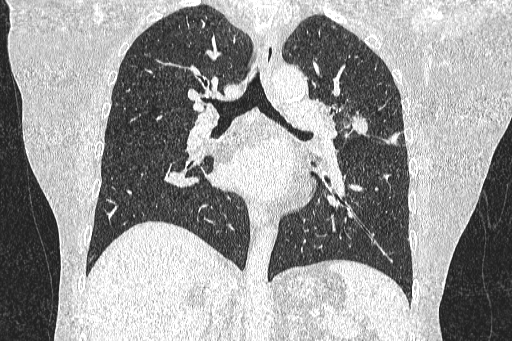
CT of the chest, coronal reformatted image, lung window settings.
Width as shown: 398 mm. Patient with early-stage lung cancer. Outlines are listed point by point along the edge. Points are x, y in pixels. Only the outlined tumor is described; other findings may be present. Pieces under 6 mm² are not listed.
FINDINGS: Solid nodule within the mid left lung, with aerated lung around it, about 2.5 x 2.2 cm in this plane. Its outline runs through (356, 111) (360, 112) (361, 115) (366, 118) (368, 122) (367, 130) (369, 135) (367, 137) (363, 134) (350, 134) (349, 128) (347, 131) (348, 138) (343, 138) (343, 134) (347, 131) (345, 121) (348, 121) (351, 129) (353, 125) (350, 121) (350, 118).
Conclusion: In keeping with the known early-stage lung cancer.